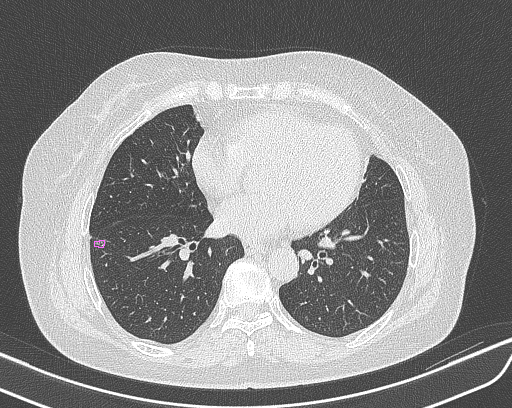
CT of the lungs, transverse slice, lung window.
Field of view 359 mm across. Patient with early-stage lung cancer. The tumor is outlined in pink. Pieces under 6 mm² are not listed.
{"findings": "A nodule is seen within the right lung, with aerated lung around it; it measures about 7 x 5 mm here. This slice lies near the upper end of the tumor."}